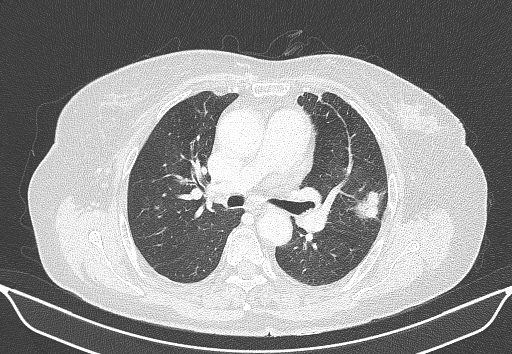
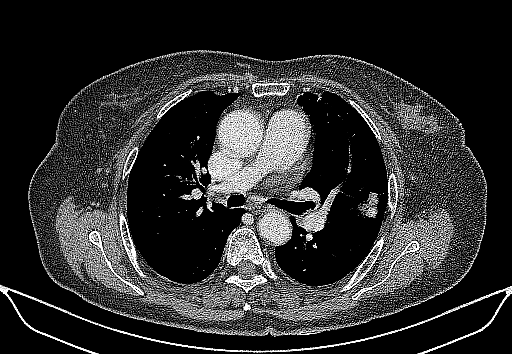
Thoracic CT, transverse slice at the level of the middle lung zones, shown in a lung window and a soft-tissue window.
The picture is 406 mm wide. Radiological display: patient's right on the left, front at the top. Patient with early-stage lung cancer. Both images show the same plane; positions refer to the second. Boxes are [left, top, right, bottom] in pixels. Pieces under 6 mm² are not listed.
Findings: There is a nodule within the mid left lung, with aerated lung around it, measuring about 28 x 20 mm on this slice. It lies within [355, 192, 382, 220].
Conclusion: In keeping with the known early-stage lung cancer.